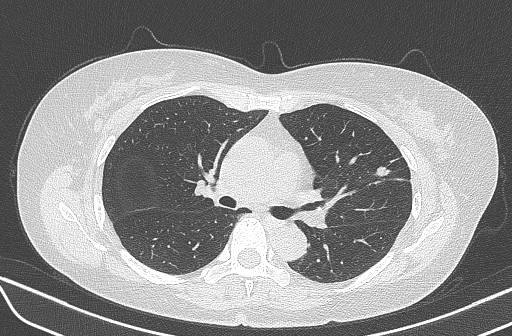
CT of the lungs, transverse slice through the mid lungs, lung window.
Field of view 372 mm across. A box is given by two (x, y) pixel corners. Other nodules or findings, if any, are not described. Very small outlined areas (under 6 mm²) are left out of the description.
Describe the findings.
Lesion in the mid left lung, surrounded by aerated lung, about 1.3 x 1.1 cm in this plane. The tumor is larger on the slices below.
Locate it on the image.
Its bounding box is (374, 166)-(390, 178).